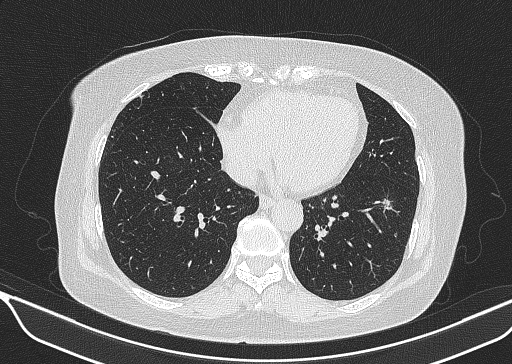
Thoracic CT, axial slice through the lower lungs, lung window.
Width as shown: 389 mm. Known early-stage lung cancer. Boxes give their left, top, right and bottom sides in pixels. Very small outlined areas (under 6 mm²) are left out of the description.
Findings: Solid nodule in the lower left lung, surrounded by aerated lung, about 10 by 9 mm in this plane. Position: left=381, top=198, right=391, bottom=209.
Summary: In keeping with the known early-stage lung cancer.